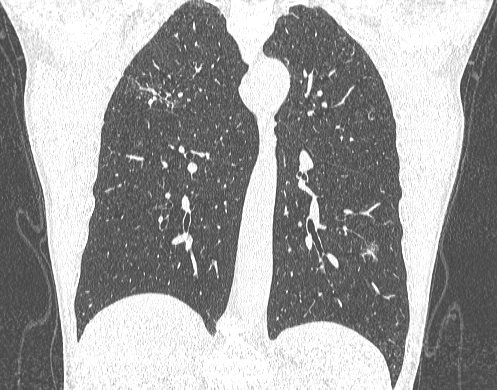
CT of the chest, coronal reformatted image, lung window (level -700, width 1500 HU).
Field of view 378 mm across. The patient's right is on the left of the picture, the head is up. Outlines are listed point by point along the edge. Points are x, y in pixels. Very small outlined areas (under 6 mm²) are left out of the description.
This plane shows a nodule within the lower left lung, with aerated lung around it, about 16 x 13 mm. Its outline runs through 372,241 374,241 378,247 378,250 376,253 376,260 373,260 371,257 368,257 364,252 362,252 362,246 365,246 367,243. Primary lung cancer should be considered.